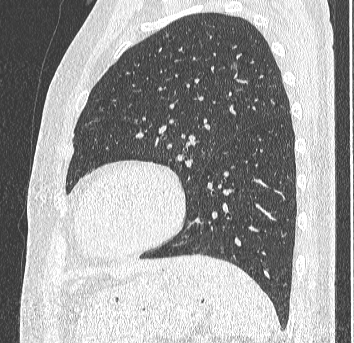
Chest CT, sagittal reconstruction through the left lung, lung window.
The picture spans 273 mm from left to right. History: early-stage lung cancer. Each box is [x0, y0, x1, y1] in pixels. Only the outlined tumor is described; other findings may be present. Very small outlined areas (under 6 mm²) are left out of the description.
{"findings": "A nodule is seen within the upper left lung, with aerated lung around it, toward the back; it measures about 7 by 7 mm here. Only the margin of the tumor lies in this plane.", "position": "Its bounding box is [231, 61, 237, 69]."}